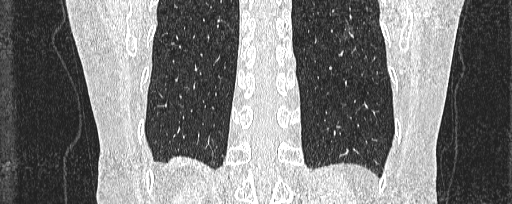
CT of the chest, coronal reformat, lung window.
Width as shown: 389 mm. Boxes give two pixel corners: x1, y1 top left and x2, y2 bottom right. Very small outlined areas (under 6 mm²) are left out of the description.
{"findings": "There is a nodule within the upper left lung, with aerated lung around it, measuring about 13 x 9 mm on this plane.", "position": "x1=343 y1=26 x2=353 y2=41.", "impression": "Concerning for primary lung cancer."}